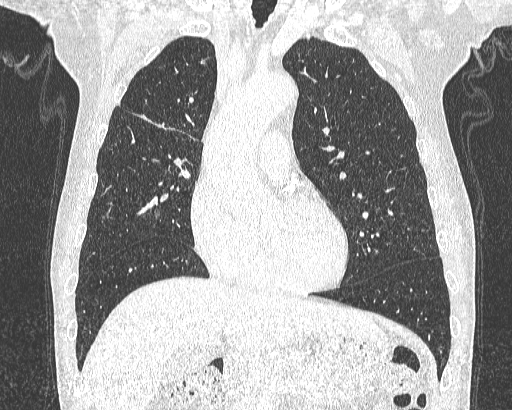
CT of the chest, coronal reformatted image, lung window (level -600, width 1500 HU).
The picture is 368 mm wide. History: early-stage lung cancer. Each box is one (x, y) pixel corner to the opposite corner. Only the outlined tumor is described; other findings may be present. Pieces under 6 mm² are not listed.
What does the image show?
This plane shows a nodule within the right lung, about 13 by 8 mm. In keeping with the known early-stage lung cancer.
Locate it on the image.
Position: (143, 209) to (159, 219).